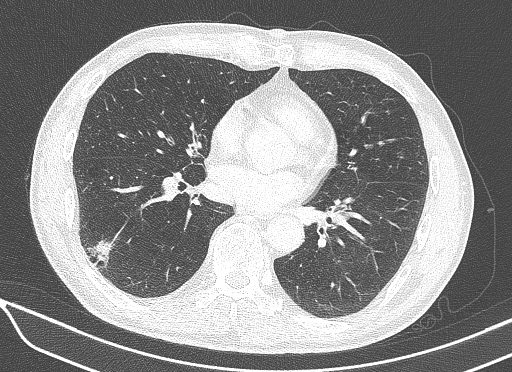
CT of the lungs, transverse slice at the level of the lower lung zones, lung window.
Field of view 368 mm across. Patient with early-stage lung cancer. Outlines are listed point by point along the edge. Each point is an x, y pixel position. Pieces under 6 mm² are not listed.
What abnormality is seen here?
This slice shows a nodule in the lower right lung, surrounded by aerated lung, posteriorly, about 19 by 13 mm. In keeping with the known early-stage lung cancer.
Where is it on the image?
Its outline runs through 102,241 109,242 111,246 111,249 109,251 109,258 107,259 109,261 109,264 107,266 105,266 103,264 103,261 101,259 98,259 95,254 96,246 98,245 98,243.